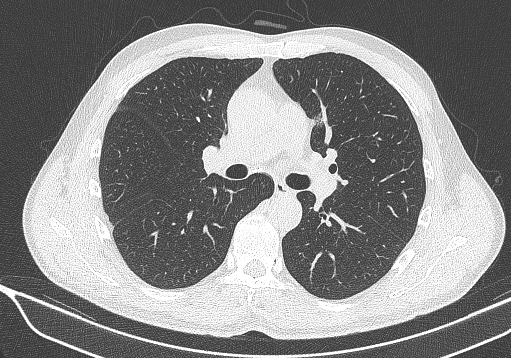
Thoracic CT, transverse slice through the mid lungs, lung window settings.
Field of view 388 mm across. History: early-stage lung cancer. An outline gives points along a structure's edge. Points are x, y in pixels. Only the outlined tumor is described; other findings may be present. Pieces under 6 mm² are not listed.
{"findings": "A nodule is seen within the mid left lung, with aerated lung around it, anteriorly; it measures about 18 x 9 mm here.", "position": "(320, 104) (324, 106) (325, 116) (324, 124) (322, 126) (318, 124) (317, 125) (315, 121) (316, 119) (315, 117) (318, 114) (318, 106).", "impression": "In keeping with the known early-stage lung cancer."}